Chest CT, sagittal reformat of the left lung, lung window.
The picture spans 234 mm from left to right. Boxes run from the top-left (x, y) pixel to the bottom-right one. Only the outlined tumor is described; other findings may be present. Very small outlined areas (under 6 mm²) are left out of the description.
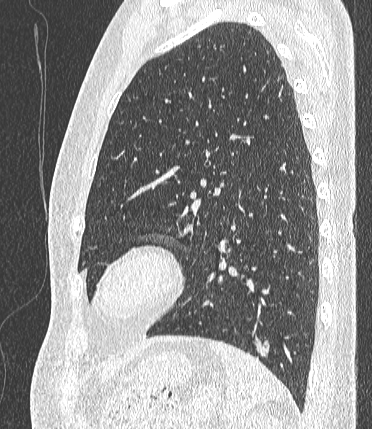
{"findings": "This plane shows a solid nodule within the lower left lung, with aerated lung around it, toward the back, about 1.7 x 1.2 cm.", "position": "(253, 334) to (271, 355).", "impression": "Suspicious for primary lung cancer."}